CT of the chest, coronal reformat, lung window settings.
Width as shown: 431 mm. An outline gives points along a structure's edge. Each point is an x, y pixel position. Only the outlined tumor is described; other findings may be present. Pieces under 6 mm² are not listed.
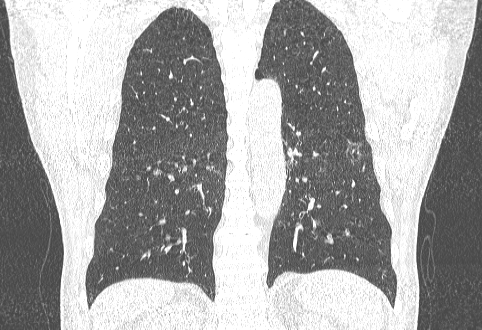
There is a nodule in the mid left lung, surrounded by aerated lung, measuring about 2.2 x 1.8 cm on this plane. Outline: (354, 140) (357, 140) (358, 143) (360, 144) (362, 161) (356, 163) (354, 162) (350, 163) (345, 157) (346, 149) (347, 145). Concerning for primary lung cancer.